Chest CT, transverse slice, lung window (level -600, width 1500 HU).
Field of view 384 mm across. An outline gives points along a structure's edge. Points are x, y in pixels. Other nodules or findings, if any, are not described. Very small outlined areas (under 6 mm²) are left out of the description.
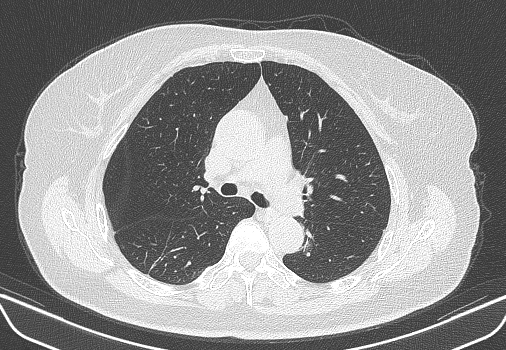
Findings: There is a nodule in the mid left lung, toward the back, measuring about 14 x 5 mm on this slice. The tumor is larger on the slices above. Its edge follows (307, 238) (309, 239) (308, 246) (306, 247) (306, 252) (302, 254) (302, 246) (306, 245) (305, 239).